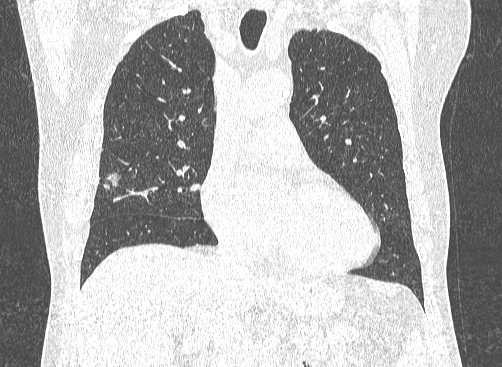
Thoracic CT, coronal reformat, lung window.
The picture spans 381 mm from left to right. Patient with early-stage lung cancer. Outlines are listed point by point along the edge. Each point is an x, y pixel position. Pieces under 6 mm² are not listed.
{"findings": "Nodule within the mid right lung, with aerated lung around it, about 14 by 10 mm in this plane.", "position": "112,172 114,174 118,174 118,181 114,187 112,187 110,183 109,186 107,187 106,183 110,182 108,175 111,174.", "impression": "In keeping with the known early-stage lung cancer."}